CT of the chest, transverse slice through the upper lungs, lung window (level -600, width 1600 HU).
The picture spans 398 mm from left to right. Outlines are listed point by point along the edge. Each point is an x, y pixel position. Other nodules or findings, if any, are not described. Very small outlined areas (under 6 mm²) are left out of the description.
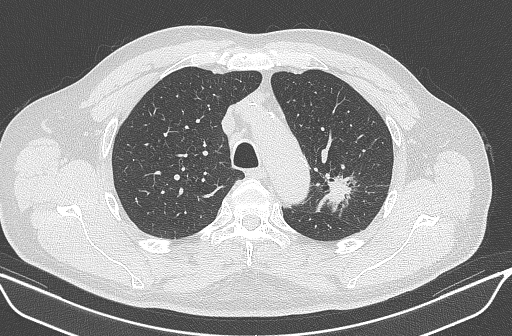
A mass is seen within the upper left lung, with aerated lung around it, posteriorly; it measures about 42 by 26 mm here. Its outline runs through 352,174 355,175 355,183 360,188 354,190 350,205 343,208 340,205 335,206 333,204 331,206 328,205 326,211 323,209 320,212 317,211 317,205 324,195 322,192 323,187 339,175 348,178. Primary lung cancer should be considered.